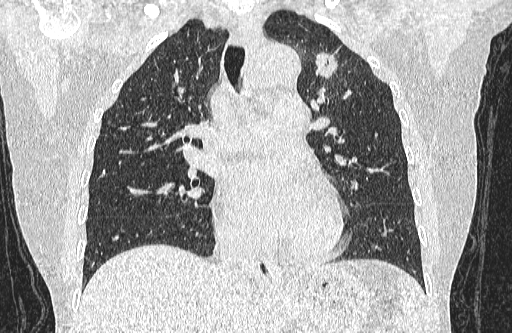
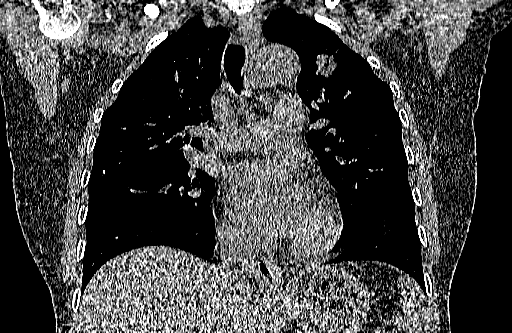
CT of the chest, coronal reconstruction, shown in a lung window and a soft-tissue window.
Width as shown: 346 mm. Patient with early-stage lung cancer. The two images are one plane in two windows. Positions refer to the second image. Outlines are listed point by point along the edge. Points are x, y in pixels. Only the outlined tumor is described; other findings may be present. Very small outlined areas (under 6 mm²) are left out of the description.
Findings: A solid nodule is seen within the upper left lung, with aerated lung around it; it measures about 21 x 20 mm here. Its edge follows 322,50 325,50 326,52 334,52 335,58 339,65 339,69 330,79 324,79 323,77 316,76 316,53 321,52.
Summary: In keeping with the known early-stage lung cancer.